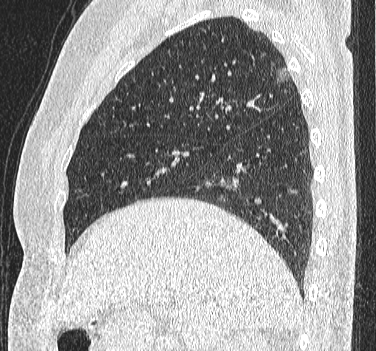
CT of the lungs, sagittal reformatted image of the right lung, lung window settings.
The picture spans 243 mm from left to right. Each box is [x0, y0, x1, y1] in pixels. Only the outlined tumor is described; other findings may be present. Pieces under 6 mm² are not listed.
Nodule within the upper right lung, posteriorly, about 12 x 8 mm in this plane. This plane passes near the tumor's edge. Its bounding box is [271, 70, 288, 83].